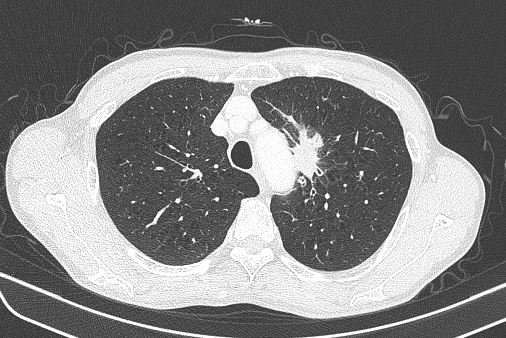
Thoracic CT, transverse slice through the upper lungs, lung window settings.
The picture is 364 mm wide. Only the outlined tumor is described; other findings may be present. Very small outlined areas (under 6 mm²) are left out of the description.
Description: This slice shows a mass within the upper left lung, about 3.7 x 2.3 cm.
IMPRESSION: Concerning for primary lung cancer.